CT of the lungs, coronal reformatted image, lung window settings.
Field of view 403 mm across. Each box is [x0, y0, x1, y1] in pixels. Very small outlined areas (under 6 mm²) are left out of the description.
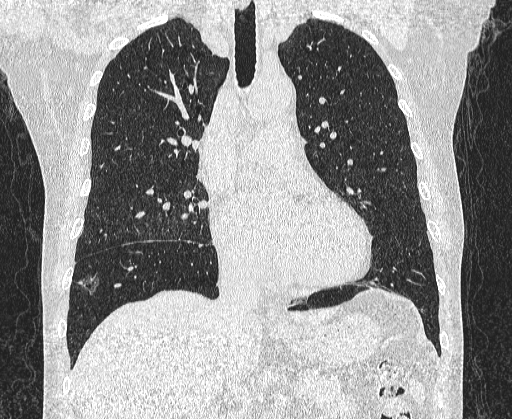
Nodule within the lower right lung, with aerated lung around it, about 19 x 16 mm in this plane. Position: [77, 274, 97, 292]. Primary lung cancer should be considered.